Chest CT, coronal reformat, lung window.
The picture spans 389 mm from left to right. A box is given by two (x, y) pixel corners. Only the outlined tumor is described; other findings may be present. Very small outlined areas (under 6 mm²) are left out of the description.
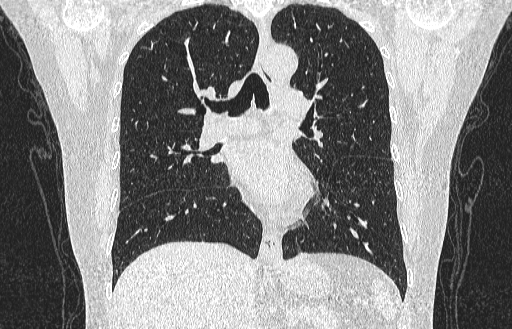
FINDINGS: This plane shows a nodule within the upper right lung, with aerated lung around it, about 12 x 7 mm. Its bounding box is (181, 38)-(189, 52).
Summary: Primary lung cancer should be considered.